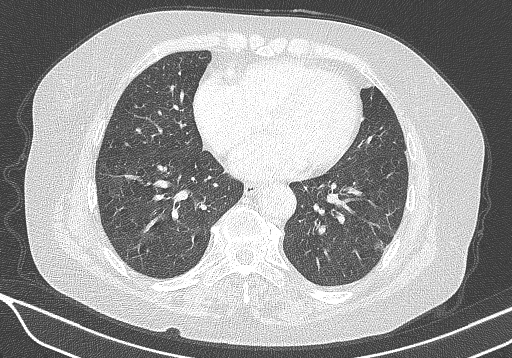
CT of the chest, series of 5 axial images, cranial to caudal, lung window (level -600, width 1500 HU).
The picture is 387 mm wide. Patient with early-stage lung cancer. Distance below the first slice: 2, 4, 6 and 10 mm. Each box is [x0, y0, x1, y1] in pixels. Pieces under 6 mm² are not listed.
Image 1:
There is a nodule in the lower left lung, surrounded by aerated lung, toward the back, measuring about 12 by 8 mm on this slice. This slice lies near the upper end of the tumor. Location on the image: [373, 233, 381, 248].
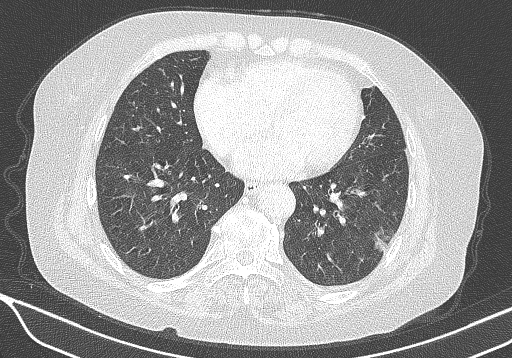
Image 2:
Nodule in the lower left lung, toward the back, about 1.9 x 1.6 cm in this plane.
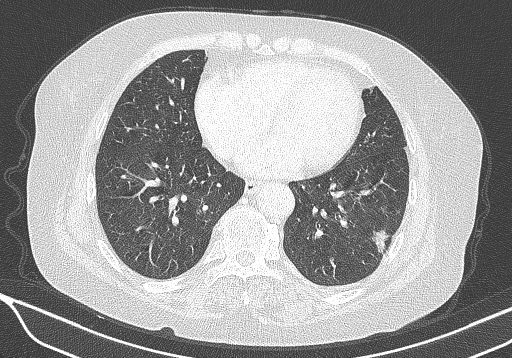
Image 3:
It measures about 2.1 x 1.7 cm on this slice.
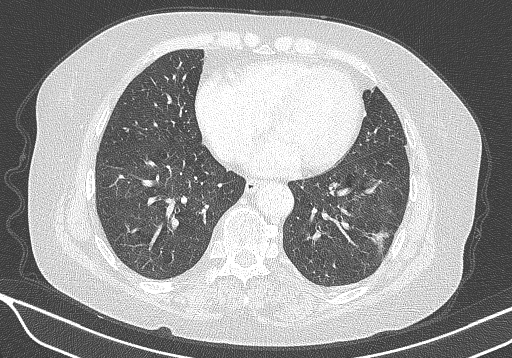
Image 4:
This slice shows a nodule within the lower left lung, posteriorly, about 21 by 16 mm.
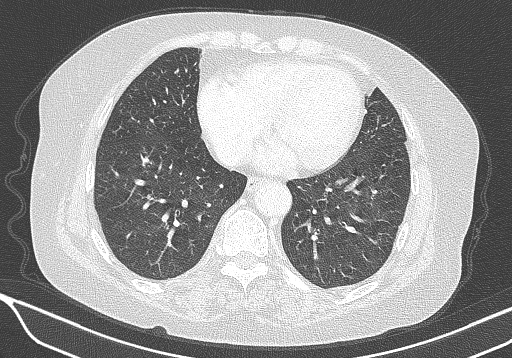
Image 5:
A nodule is seen in the lower left lung, surrounded by aerated lung, posteriorly; it measures about 8 x 5 mm here. This slice lies near the lower end of the tumor. Location on the image: [377, 233, 382, 243].
Conclusion: Nodule measuring 21 x 17 mm on its widest slice and 12 mm from top to bottom, volume about 1.5 mL. This is the known early-stage lung cancer.